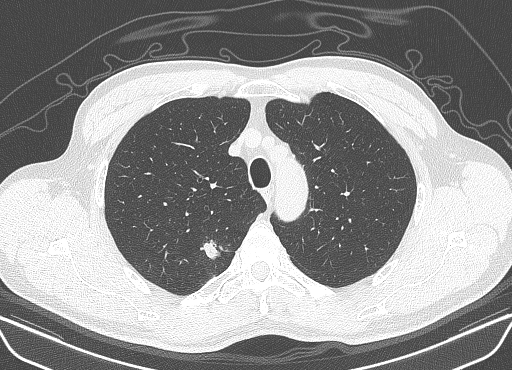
CT of the lungs, transverse slice at the level of the upper lung zones, lung window settings.
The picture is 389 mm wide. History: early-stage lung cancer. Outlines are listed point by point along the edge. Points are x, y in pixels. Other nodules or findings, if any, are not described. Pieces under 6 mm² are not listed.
Description: This slice shows a solid nodule within the upper right lung, posteriorly, about 1.8 x 1.3 cm. Its edge follows 208,242 214,242 217,246 218,245 222,246 222,249 217,251 218,255 216,258 212,258 208,256 205,252 200,249 201,245.
Impression: This is the known early-stage lung cancer.